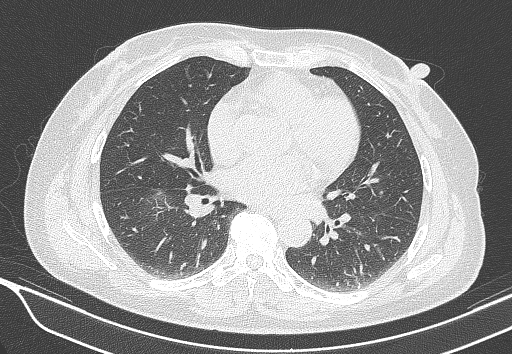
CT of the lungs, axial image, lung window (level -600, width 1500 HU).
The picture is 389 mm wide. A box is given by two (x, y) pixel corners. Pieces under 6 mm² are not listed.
Description: There is a nodule in the left lung, surrounded by aerated lung, toward the back, measuring about 5 x 5 mm on this slice. The tumor is larger on the slices above. Its bounding box is (359, 272)-(365, 278).